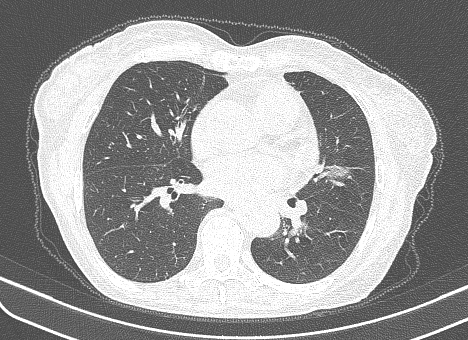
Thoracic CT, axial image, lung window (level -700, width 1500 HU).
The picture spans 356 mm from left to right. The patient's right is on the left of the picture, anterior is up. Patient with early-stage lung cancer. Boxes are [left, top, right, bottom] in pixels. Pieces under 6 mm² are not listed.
A nodule is seen within the mid left lung; it measures about 2.6 x 1.3 cm here. Location on the image: [321, 164, 354, 180]. In keeping with the known early-stage lung cancer.